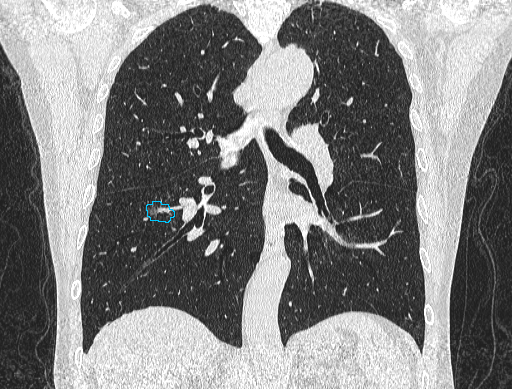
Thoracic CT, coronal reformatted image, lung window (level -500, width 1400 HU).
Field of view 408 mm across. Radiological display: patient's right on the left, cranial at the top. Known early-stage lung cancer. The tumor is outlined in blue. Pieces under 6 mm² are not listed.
On this image: Nodule in the right lung, surrounded by aerated lung, about 23 by 16 mm in this plane.
Summary: This is the known early-stage lung cancer.